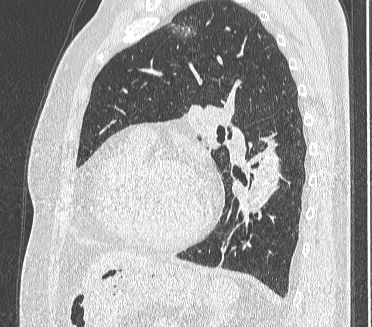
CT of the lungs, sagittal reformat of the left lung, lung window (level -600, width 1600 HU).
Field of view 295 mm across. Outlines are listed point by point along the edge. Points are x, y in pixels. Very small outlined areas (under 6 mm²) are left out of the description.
On this image: This plane shows a lesion in the upper left lung, surrounded by aerated lung, anteriorly, about 2.5 x 2.4 cm. Outline: 191,15 197,16 196,22 198,23 198,34 197,38 193,38 191,36 190,41 186,42 184,41 183,36 180,38 176,37 176,34 173,30 171,23 176,18 185,19 189,18.
IMPRESSION: Primary lung cancer should be considered.